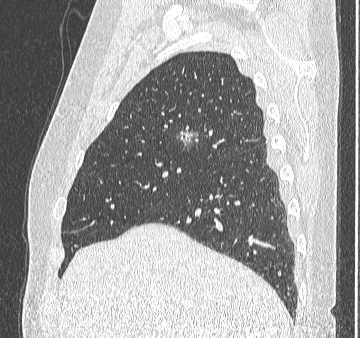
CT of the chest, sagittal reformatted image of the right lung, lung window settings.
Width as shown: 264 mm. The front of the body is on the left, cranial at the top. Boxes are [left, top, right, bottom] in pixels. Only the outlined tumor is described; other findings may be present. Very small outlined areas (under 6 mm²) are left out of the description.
Findings: This plane shows a nodule within the mid right lung, with aerated lung around it, about 2.1 x 1.6 cm. Its bounding box is [176, 125, 199, 150].
Impression: Primary lung cancer should be considered.